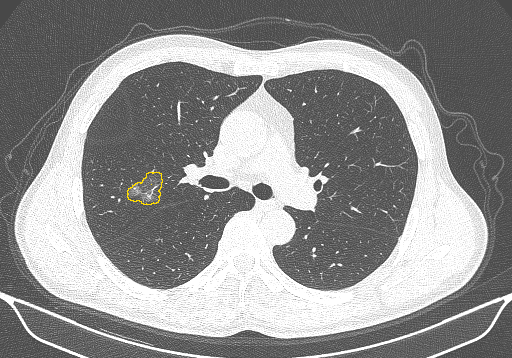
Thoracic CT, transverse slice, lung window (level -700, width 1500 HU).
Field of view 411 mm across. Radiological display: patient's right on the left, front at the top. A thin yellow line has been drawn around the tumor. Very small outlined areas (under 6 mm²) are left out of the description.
Description: This slice shows a mass within the mid right lung, with aerated lung around it, about 32 by 23 mm.
Impression: Primary lung cancer should be considered.